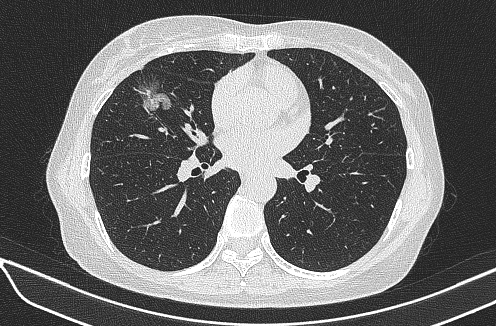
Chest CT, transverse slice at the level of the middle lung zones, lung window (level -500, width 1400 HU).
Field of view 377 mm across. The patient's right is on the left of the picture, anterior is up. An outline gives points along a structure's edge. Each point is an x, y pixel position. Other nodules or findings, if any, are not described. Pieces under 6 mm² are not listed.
- Findings: There is a mass in the mid right lung, surrounded by aerated lung, toward the front, measuring about 33 x 27 mm on this slice.
- Position: 148,77 153,80 160,80 162,82 162,88 160,91 172,102 170,105 171,108 168,111 157,111 154,114 149,113 142,102 143,98 140,95 141,93 134,90 136,86 141,84 140,81 142,79 146,79.
- Impression: Concerning for primary lung cancer.